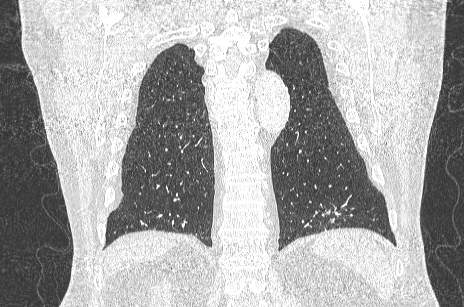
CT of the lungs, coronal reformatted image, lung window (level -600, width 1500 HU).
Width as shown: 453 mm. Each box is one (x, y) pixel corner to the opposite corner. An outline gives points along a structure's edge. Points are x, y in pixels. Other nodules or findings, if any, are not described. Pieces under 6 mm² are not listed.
FINDINGS: Two separate areas of tumor are outlined on this plane. The tumor lies in the lower left lung, surrounded by aerated lung. Part 1 measures about 15 x 9 mm. Part 2 measures about 4 x 4 mm. Only the margin of the tumor lies in this plane. Part 1. Outline: 330,211 332,212 332,214 330,216 336,219 336,222 335,223 331,223 330,222 329,215 326,213 326,212 328,213. Part 2. Position: (338, 213) to (341, 215).